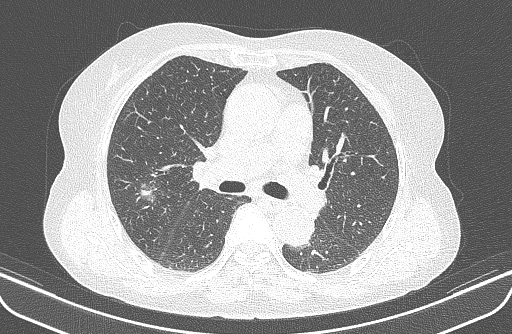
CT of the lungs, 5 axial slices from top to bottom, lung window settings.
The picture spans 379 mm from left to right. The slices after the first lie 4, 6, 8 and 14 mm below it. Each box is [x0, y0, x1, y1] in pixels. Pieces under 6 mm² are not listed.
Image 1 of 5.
A nodule is seen within the mid right lung, with aerated lung around it; it measures about 14 x 12 mm here. The tumor is larger on the slices below. It lies within [138, 184, 153, 199].
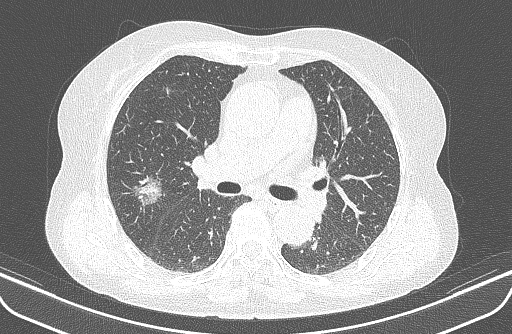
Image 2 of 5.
At this level it is about 2.3 x 2.0 cm. Its bounding box is [134, 179, 164, 205].
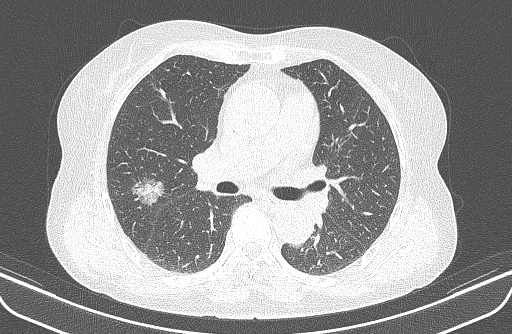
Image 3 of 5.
At this level it is about 27 x 22 mm. It lies within [131, 179, 166, 207].
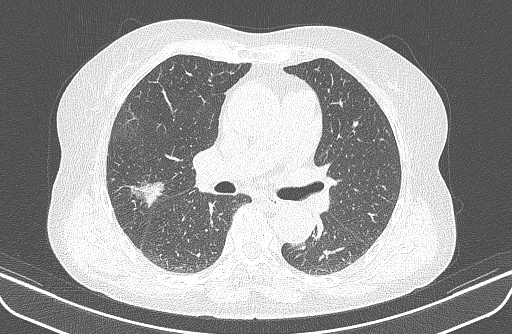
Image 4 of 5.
It measures about 28 by 23 mm on this slice. Position: [129, 179, 165, 209].
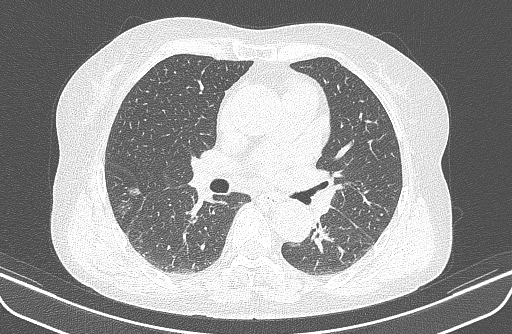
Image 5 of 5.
At this level it is about 9 by 7 mm. This slice lies near the lower end of the tumor. Location on the image: [130, 188, 140, 196].
Summary: Nodule measuring 28 x 23 mm on its widest slice and 17 mm from top to bottom, volume about 3.6 mL. Primary lung cancer should be considered.